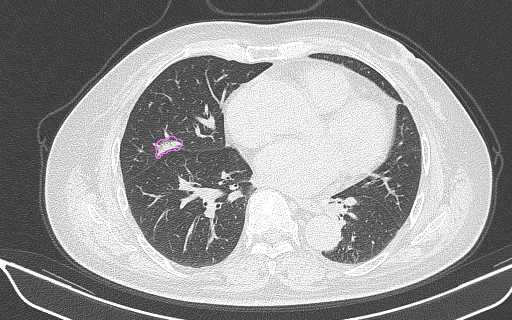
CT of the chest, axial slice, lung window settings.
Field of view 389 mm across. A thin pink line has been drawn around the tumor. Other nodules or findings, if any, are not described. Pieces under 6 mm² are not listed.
This slice shows a nodule within the right lung, with aerated lung around it, about 22 by 13 mm. Concerning for primary lung cancer.